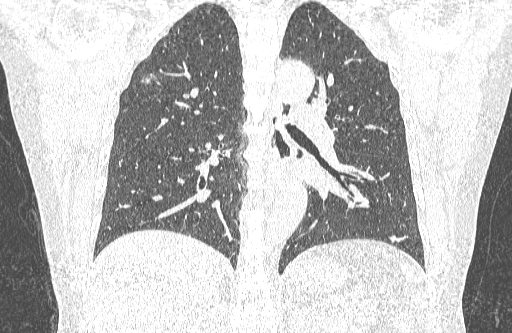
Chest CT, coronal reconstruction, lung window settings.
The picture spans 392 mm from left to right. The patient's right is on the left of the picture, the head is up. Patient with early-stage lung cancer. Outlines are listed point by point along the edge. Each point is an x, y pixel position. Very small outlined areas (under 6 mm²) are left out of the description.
This plane shows a nodule in the upper right lung, surrounded by aerated lung, about 16 x 14 mm. Its edge follows (143, 73) (159, 73) (160, 74) (159, 84) (151, 85) (150, 87) (148, 83) (143, 83) (142, 81). In keeping with the known early-stage lung cancer.